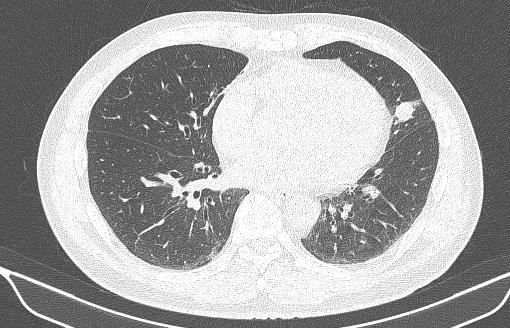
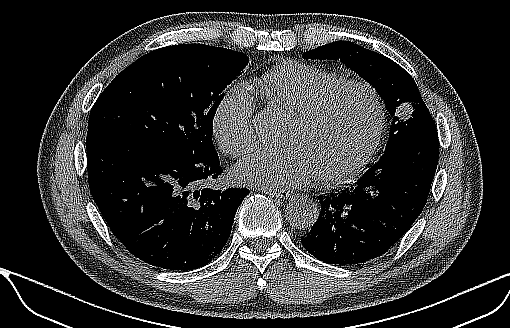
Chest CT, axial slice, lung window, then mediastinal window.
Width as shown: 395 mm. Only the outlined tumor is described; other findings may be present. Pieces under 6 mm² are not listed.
{"findings": "This slice shows a solid nodule in the lower left lung, surrounded by aerated lung, about 19 by 17 mm.", "appearance": "It has a median attenuation of about 20 HU.", "impression": "Concerning for primary lung cancer."}